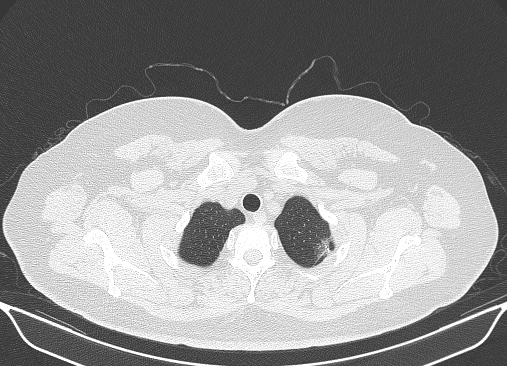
CT of the chest, axial slice through the upper lungs, lung window.
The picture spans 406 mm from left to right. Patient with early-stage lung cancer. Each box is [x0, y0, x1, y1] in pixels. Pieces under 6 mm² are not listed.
On this image: This slice shows a nodule in the upper left lung, about 20 by 16 mm. Its bounding box is [312, 237, 331, 257].
IMPRESSION: This is the known early-stage lung cancer.